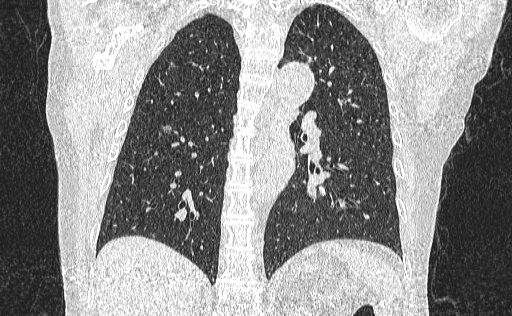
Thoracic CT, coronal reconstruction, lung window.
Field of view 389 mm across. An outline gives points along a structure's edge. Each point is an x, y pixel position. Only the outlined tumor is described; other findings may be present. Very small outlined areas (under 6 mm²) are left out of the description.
This plane shows a nodule within the mid right lung, with aerated lung around it, about 1.5 x 1.0 cm. Its outline runs through 161,125 170,125 173,129 173,132 170,133 169,135 162,135 159,137 157,136 155,130. Suspicious for primary lung cancer.